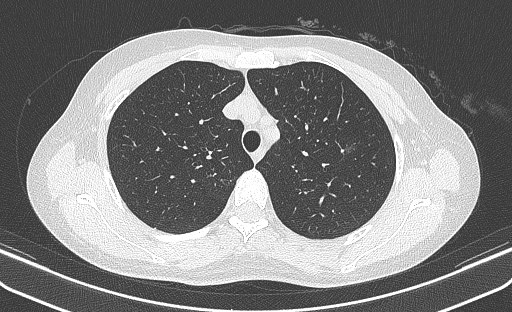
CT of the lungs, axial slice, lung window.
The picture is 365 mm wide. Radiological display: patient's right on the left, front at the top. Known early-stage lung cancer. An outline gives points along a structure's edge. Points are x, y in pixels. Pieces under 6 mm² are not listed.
- Findings: There is a nodule within the upper left lung, with aerated lung around it, measuring about 10 by 9 mm on this slice.
- Position: Its edge follows 348,142 353,145 352,148 354,151 352,153 348,151 343,152 341,150 341,148 345,146.
- Impression: This is the known early-stage lung cancer.